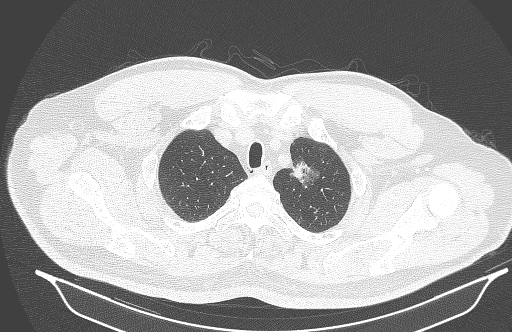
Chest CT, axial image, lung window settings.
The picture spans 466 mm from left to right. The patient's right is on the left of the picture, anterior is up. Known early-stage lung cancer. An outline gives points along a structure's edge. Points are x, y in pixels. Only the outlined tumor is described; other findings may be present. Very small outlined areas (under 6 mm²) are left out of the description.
FINDINGS: Nodule within the upper left lung, about 28 x 26 mm in this plane. Outline: 298,159 300,159 303,162 309,164 311,167 316,168 317,170 318,175 314,184 308,187 306,186 304,187 298,184 297,180 296,179 294,180 289,175 292,169 291,167 296,164 296,161.
IMPRESSION: This is the known early-stage lung cancer.